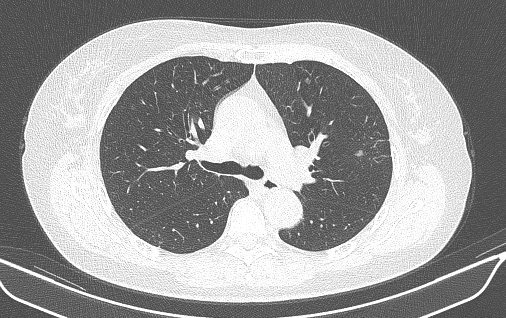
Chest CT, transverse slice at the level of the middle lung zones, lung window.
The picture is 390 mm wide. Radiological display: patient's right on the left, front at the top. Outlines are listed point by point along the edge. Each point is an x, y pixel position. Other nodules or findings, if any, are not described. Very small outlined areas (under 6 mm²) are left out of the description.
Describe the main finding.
There is a lesion in the mid left lung, surrounded by aerated lung, measuring about 8 x 7 mm on this slice. This slice lies near the upper end of the tumor.
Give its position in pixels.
Outline: (360, 148) (363, 151) (359, 156) (356, 156) (354, 154) (354, 151).